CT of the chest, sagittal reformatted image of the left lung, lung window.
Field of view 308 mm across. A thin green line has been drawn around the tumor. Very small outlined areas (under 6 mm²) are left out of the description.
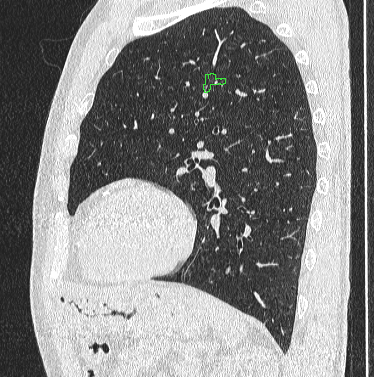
A nodule is seen within the upper left lung, with aerated lung around it; it measures about 19 x 14 mm here. This plane passes near the tumor's edge.